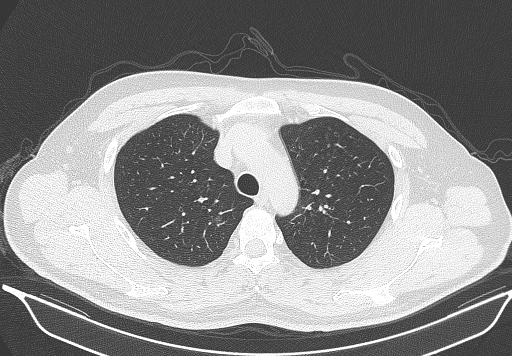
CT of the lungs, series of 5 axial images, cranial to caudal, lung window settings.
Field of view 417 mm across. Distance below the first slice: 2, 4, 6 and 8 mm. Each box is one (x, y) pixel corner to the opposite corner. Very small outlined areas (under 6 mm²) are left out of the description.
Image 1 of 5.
Nodule in the upper right lung, about 9 by 8 mm in this plane. Its bounding box is (212, 216) to (222, 224).
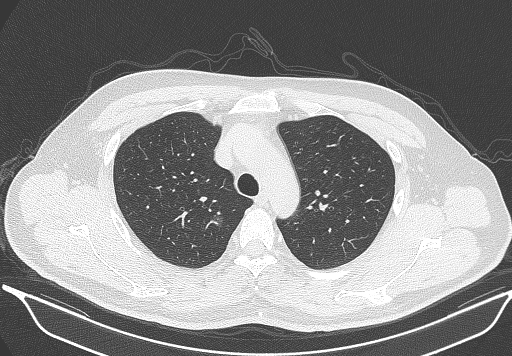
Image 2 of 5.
The nodule measures about 11 by 9 mm here. It lies within (211, 215) to (223, 225).
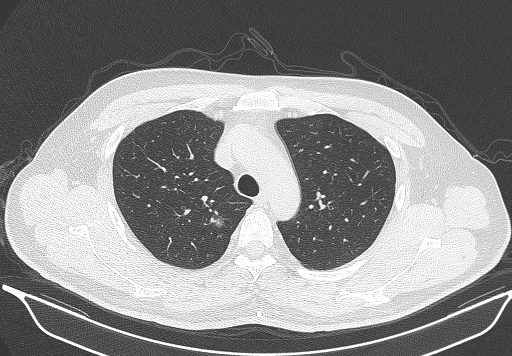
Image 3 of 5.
It measures about 14 by 12 mm on this slice. It lies within (210, 214) to (225, 228).
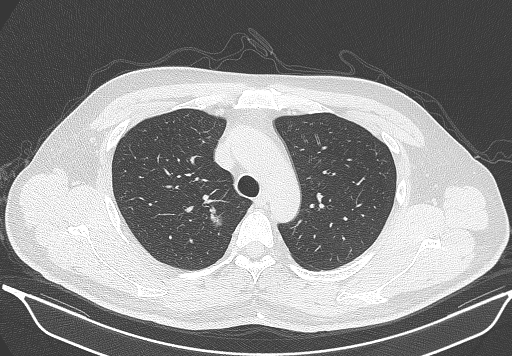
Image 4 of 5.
It measures about 1.4 x 1.2 cm on this slice. It lies within (210, 214) to (225, 228).
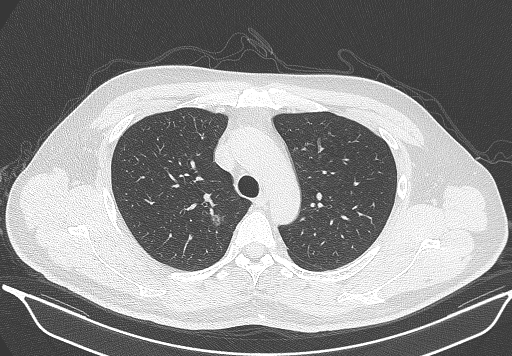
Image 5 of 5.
The nodule measures about 12 by 10 mm here. It lies within (210, 214) to (223, 225).
Summary: The nodule measures 1.4 x 1.2 cm at its widest and spans 11 mm craniocaudally. Concerning for primary lung cancer.